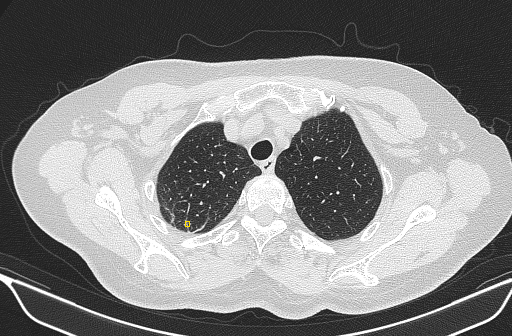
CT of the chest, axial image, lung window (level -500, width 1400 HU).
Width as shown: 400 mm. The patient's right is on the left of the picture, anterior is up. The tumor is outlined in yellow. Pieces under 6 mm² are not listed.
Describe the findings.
There is a lesion within the upper right lung, with aerated lung around it, toward the back, measuring about 4 x 3 mm on this slice. This slice lies near the upper end of the tumor.